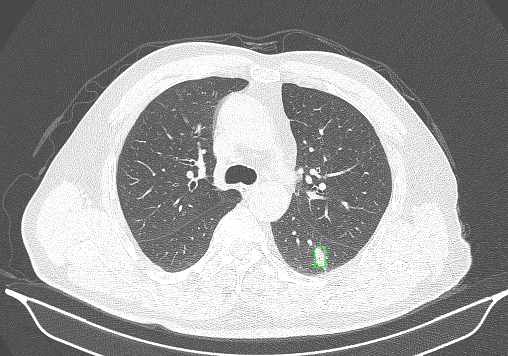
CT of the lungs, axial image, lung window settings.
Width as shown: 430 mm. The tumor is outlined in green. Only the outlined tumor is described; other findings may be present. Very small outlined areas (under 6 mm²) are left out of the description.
Description: Solid nodule within the mid left lung, with aerated lung around it, toward the back, about 1.7 x 1.1 cm in this plane.
Impression: Suspicious for primary lung cancer.